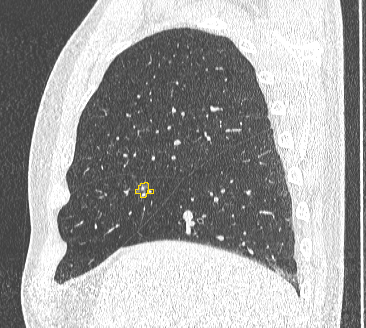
Thoracic CT, sagittal reformat of the right lung, lung window (level -650, width 1500 HU).
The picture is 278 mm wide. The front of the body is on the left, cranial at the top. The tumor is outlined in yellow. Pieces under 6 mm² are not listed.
- Findings: The outlined tumor is cut in two separate parts on this plane. The tumor lies in the lower right lung, surrounded by aerated lung. Part 1 measures about 11 by 8 mm. Part 2 measures about 4 by 3 mm.
- Impression: Concerning for primary lung cancer.